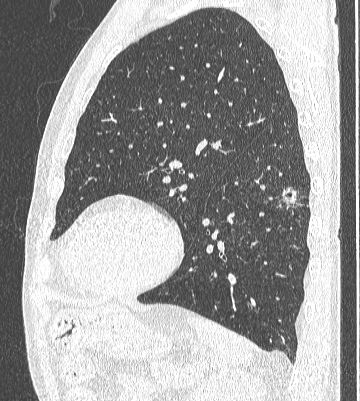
CT of the chest, sagittal reformatted image through the left lung, lung window settings.
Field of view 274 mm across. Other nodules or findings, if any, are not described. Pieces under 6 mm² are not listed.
Nodule in the mid left lung, surrounded by aerated lung, posteriorly, about 21 x 17 mm in this plane. Concerning for primary lung cancer.